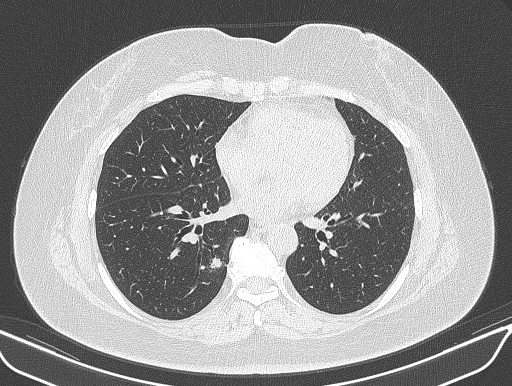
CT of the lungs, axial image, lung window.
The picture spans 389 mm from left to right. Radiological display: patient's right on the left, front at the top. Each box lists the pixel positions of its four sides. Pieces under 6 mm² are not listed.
On this image: This slice shows a nodule within the right lung, toward the back, about 14 x 12 mm. Position: left=208, top=256, right=223, bottom=271.
IMPRESSION: Concerning for primary lung cancer.